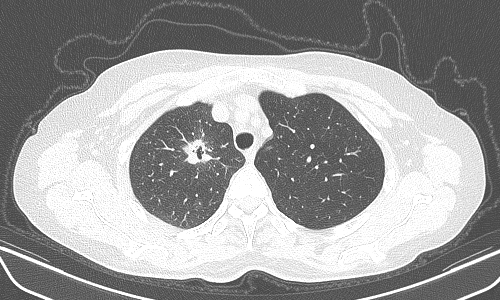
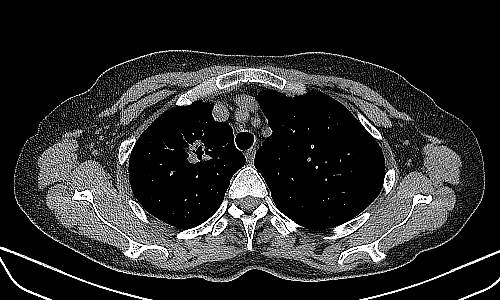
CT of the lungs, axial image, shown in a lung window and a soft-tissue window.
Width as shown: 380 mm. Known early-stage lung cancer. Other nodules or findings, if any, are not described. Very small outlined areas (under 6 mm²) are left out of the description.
Description: There is a lesion within the upper right lung, with aerated lung around it, measuring about 24 x 23 mm on this slice.
Impression: In keeping with the known early-stage lung cancer.